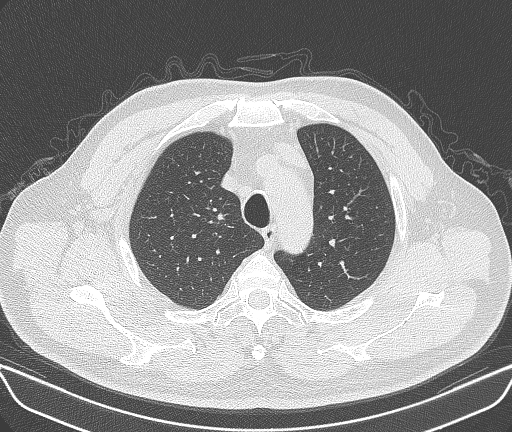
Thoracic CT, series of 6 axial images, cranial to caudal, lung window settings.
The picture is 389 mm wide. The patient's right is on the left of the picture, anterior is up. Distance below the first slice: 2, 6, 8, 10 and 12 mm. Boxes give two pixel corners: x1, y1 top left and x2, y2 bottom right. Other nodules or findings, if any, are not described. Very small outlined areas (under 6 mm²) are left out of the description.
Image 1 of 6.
There is a nodule in the upper right lung, measuring about 12 x 9 mm on this slice. This slice lies near the upper end of the tumor. Its bounding box is x1=212 y1=213 x2=226 y2=224.
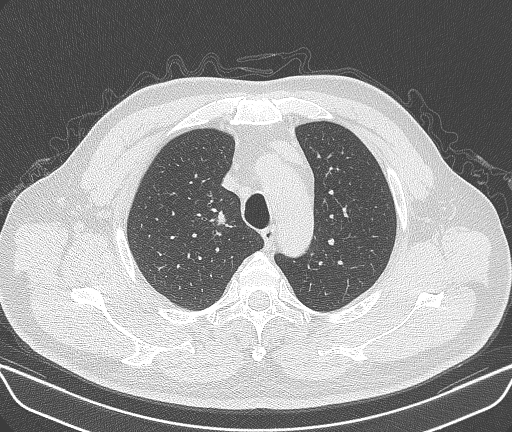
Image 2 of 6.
Two separate areas of tumor are outlined on this slice. The tumor lies in the upper right lung. Part 1 measures about 14 x 13 mm. Part 2 measures about 6 by 3 mm. Part 1. Position: x1=211 y1=210 x2=229 y2=226. Part 2. It lies within x1=216 y1=228 x2=220 y2=234.
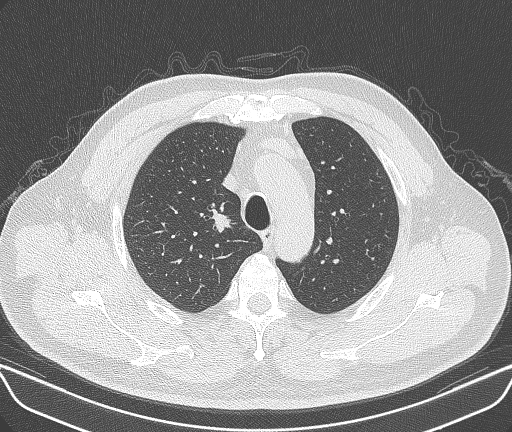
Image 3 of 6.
A solid nodule is seen in the upper right lung; it measures about 18 x 13 mm here.
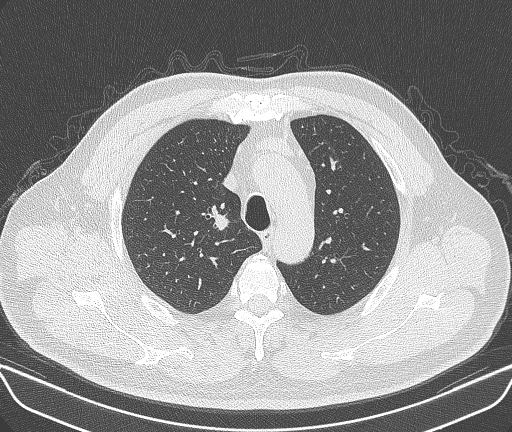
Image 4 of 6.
It measures about 1.7 x 1.4 cm on this slice.
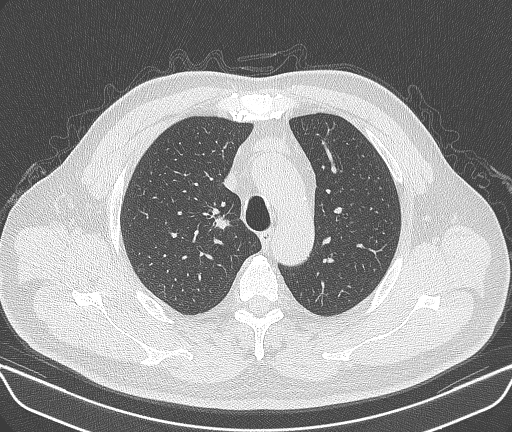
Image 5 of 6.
At this level it is about 14 x 13 mm. Its bounding box is x1=212 y1=213 x2=228 y2=229.
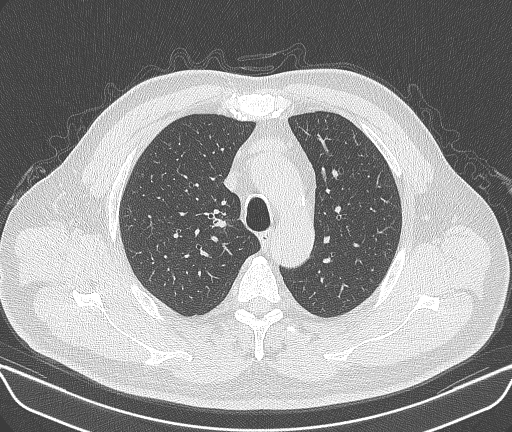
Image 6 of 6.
At this level it is about 13 x 9 mm. Position: x1=212 y1=218 x2=228 y2=228.
IMPRESSION: The solid nodule measures 1.8 x 1.3 cm at its widest and spans 17 mm craniocaudally. Concerning for primary lung cancer.